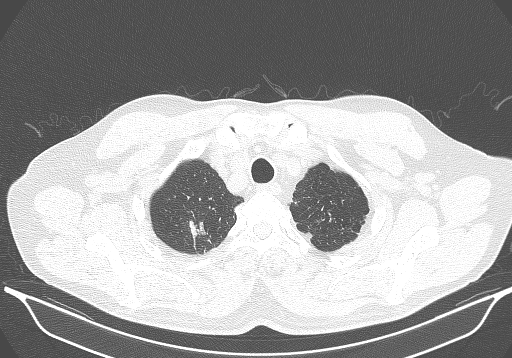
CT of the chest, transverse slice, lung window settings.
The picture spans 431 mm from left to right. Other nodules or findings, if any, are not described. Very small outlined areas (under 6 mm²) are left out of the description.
Description: Lesion within the upper right lung, with aerated lung around it, posteriorly, about 18 x 15 mm in this plane. This slice lies near the upper end of the tumor.